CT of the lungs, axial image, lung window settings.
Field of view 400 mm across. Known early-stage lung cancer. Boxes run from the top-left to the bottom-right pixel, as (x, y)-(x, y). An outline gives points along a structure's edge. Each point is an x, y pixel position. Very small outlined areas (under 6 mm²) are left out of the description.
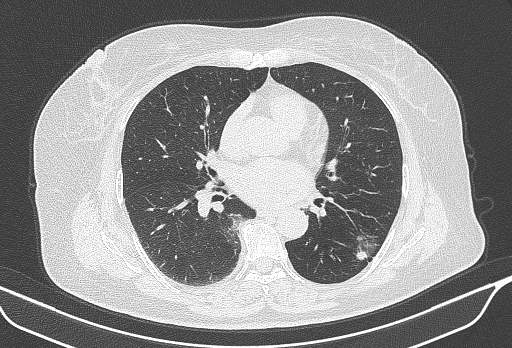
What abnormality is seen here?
Two separate areas of tumor are outlined on this slice. The tumor lies within the left lung, with aerated lung around it, posteriorly. Part 1 measures about 25 x 13 mm. Part 2 measures about 4 x 3 mm. This is the known early-stage lung cancer.
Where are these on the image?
Part 1. Its outline runs through (356, 230) (360, 230) (361, 237) (367, 237) (367, 239) (364, 240) (364, 249) (370, 250) (370, 253) (366, 255) (366, 259) (362, 261) (358, 260) (358, 256) (355, 253) (356, 244) (360, 244) (361, 246) (362, 245) (361, 239) (354, 239) (354, 237) (356, 236) (355, 235). Part 2. Its bounding box is (372, 245)-(374, 248).